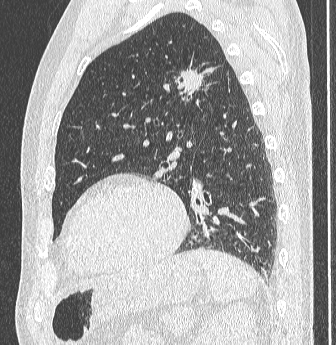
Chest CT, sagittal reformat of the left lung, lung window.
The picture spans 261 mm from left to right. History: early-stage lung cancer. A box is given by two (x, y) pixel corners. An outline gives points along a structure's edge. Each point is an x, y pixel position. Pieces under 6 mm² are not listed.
The outlined tumor is cut in two separate parts on this plane. The tumor lies within the upper left lung, with aerated lung around it, posteriorly. Part 1 measures about 33 by 24 mm. Part 2 measures about 7 x 6 mm. Part 1. Its outline runs through (190, 59) (194, 60) (194, 66) (199, 73) (202, 71) (206, 72) (205, 77) (206, 85) (204, 88) (202, 88) (201, 86) (200, 89) (190, 98) (182, 99) (181, 95) (177, 93) (176, 80) (178, 79) (178, 76) (181, 74) (182, 71) (186, 70) (188, 66) (188, 60). Part 2. Position: (165, 89)-(172, 94). In keeping with the known early-stage lung cancer.